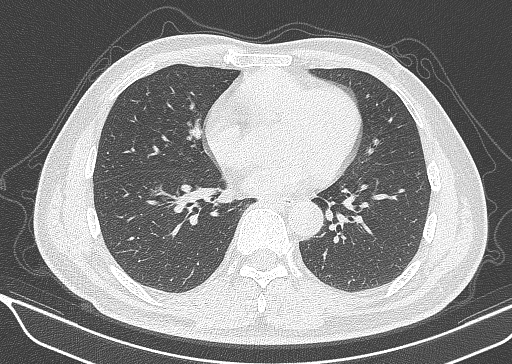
CT of the lungs, axial slice, lung window.
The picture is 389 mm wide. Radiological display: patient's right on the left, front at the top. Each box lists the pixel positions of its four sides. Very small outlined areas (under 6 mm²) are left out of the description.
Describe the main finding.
Nodule within the right lung, with aerated lung around it, about 13 by 12 mm in this plane. Concerning for primary lung cancer.
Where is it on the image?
Position: left=149, top=185, right=165, bottom=198.